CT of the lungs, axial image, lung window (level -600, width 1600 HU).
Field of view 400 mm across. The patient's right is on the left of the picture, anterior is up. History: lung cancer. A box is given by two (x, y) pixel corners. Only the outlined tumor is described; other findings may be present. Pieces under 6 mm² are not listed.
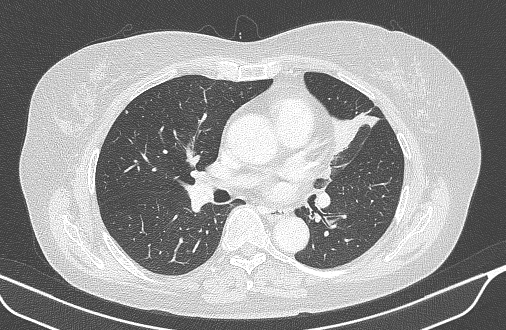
This slice shows a lesion in the mid left lung, about 14 by 9 mm. The tumor is larger on the slices above. Location on the image: (342, 127)-(352, 144).